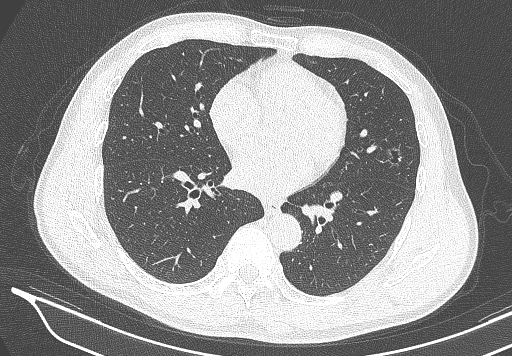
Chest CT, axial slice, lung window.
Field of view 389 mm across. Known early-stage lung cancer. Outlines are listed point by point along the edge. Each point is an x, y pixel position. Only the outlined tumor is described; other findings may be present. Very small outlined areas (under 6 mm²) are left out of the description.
There is a nodule within the left lung, with aerated lung around it, measuring about 15 x 13 mm on this slice. Outline: (393, 148) (397, 149) (399, 148) (403, 155) (402, 163) (398, 166) (395, 166) (390, 163) (388, 159) (389, 153) (388, 151). In keeping with the known early-stage lung cancer.